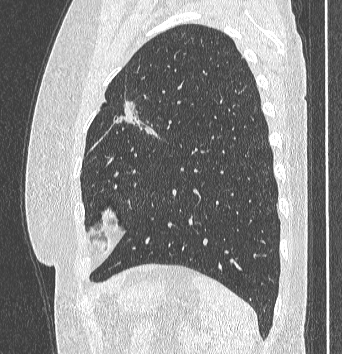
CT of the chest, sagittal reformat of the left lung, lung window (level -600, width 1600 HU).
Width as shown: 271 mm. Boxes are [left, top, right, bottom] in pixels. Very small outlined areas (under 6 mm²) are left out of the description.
Lesion within the mid left lung, with aerated lung around it, about 25 by 20 mm in this plane. Its bounding box is [115, 101, 145, 128]. Suspicious for primary lung cancer.